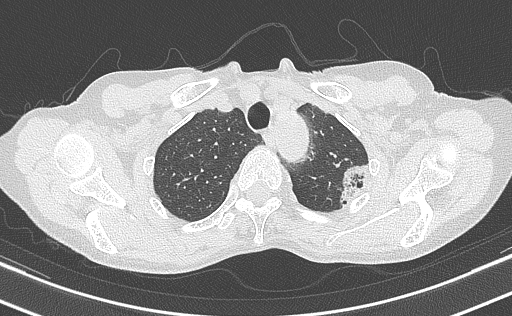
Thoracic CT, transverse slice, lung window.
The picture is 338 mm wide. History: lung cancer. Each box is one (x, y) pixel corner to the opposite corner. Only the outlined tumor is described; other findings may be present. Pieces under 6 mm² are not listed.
- Findings: A lesion is seen in the upper left lung; it measures about 29 by 19 mm here.
- Position: (337, 164) to (371, 200).
- Impression: In keeping with the known lung cancer.